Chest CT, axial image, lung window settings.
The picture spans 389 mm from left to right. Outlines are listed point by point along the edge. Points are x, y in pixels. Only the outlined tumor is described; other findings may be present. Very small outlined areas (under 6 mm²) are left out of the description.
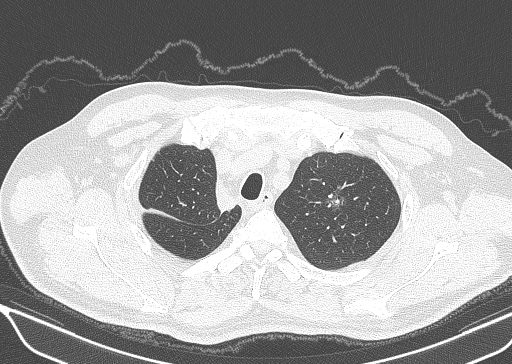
Findings: This slice shows a nodule within the upper left lung, with aerated lung around it, about 1.6 x 1.2 cm. Outline: 335,194 344,197 346,200 339,209 332,208 326,202 329,196 331,195 333,196.
Conclusion: Suspicious for primary lung cancer.